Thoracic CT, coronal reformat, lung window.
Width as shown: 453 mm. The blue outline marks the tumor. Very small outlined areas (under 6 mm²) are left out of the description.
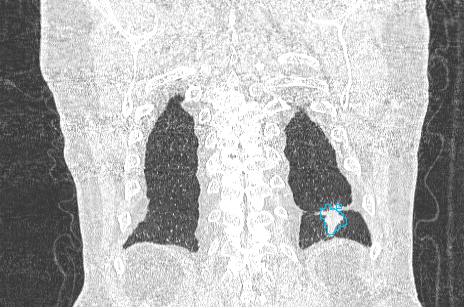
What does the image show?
Two separate areas of tumor are outlined on this plane. The tumor lies within the lower left lung, with aerated lung around it. Part 1 measures about 2.9 x 2.3 cm. Part 2 measures about 4 x 4 mm. Suspicious for primary lung cancer.